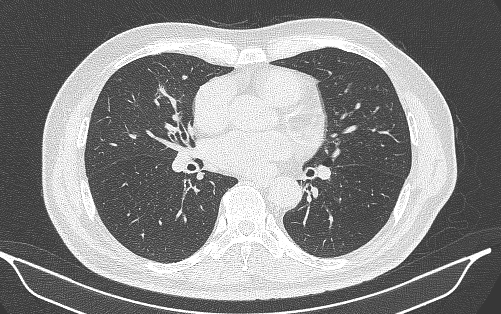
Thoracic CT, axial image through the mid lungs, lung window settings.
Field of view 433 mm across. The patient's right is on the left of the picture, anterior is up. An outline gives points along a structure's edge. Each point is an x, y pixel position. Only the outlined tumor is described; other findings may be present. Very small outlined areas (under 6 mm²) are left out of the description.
On this image: There is a nodule in the mid right lung, surrounded by aerated lung, toward the front, measuring about 13 by 13 mm on this slice. Its edge follows 158,85 161,85 167,88 167,96 166,97 163,98 156,97 155,92.
Conclusion: Concerning for primary lung cancer.